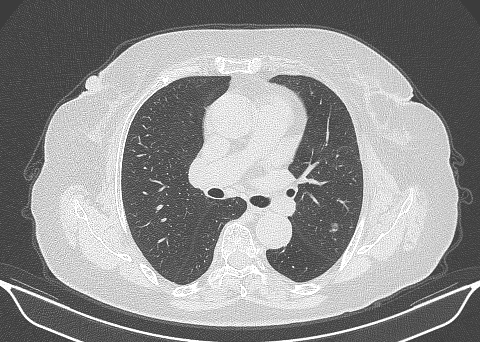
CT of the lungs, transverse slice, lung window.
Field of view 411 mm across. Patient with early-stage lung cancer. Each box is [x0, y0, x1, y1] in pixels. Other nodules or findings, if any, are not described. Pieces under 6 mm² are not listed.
- Findings: This slice shows a nodule in the mid left lung, surrounded by aerated lung, posteriorly, about 10 x 8 mm.
- Position: [329, 223, 338, 233].
- Impression: This is the known early-stage lung cancer.